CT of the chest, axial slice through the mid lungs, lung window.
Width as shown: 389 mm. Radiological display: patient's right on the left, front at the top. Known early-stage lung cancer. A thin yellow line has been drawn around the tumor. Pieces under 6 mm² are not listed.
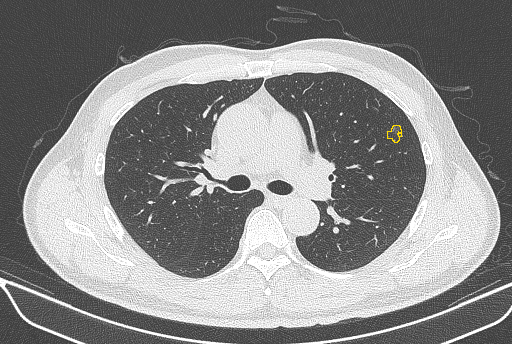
Findings: There is a nodule in the mid left lung, surrounded by aerated lung, toward the front, measuring about 12 by 10 mm on this slice.
Conclusion: In keeping with the known early-stage lung cancer.